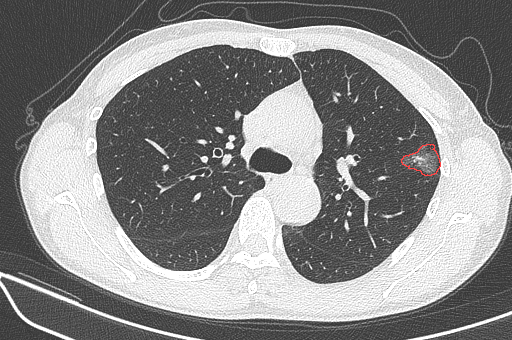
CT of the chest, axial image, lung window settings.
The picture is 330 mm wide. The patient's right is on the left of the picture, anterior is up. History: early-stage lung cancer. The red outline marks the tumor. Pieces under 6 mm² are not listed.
Findings: Nodule in the left lung, about 25 by 20 mm in this plane.
Summary: This is the known early-stage lung cancer.